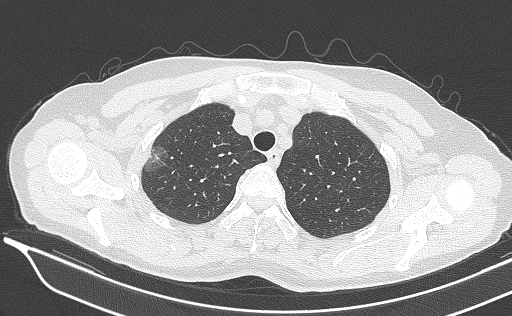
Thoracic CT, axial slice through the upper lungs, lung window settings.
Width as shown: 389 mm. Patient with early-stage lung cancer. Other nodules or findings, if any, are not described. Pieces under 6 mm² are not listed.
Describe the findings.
There is a nodule in the upper right lung, measuring about 2.4 x 1.9 cm on this slice. In keeping with the known early-stage lung cancer.